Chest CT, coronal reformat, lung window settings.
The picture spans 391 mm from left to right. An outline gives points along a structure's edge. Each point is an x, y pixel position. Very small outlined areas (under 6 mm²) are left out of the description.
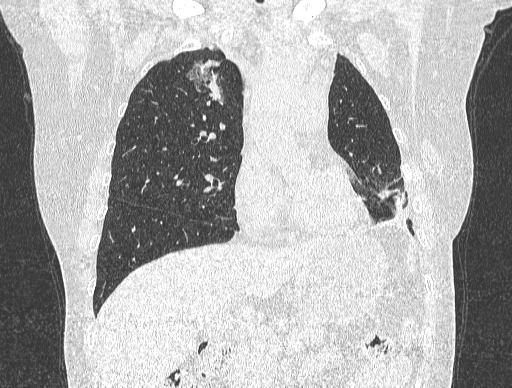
- Findings: Nodule within the upper right lung, about 28 by 23 mm in this plane.
- Position: Its edge follows (197, 60) (208, 60) (208, 66) (214, 69) (215, 78) (213, 80) (217, 81) (217, 89) (215, 89) (214, 91) (210, 91) (208, 87) (195, 88) (193, 84) (189, 83) (187, 79) (187, 73) (191, 70) (191, 67) (195, 66).
- Impression: Primary lung cancer should be considered.